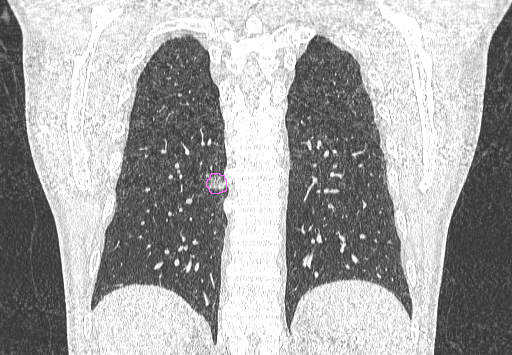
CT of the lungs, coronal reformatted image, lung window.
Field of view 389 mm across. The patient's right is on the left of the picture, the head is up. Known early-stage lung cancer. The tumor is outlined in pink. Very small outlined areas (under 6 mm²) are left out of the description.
Nodule within the mid right lung, about 16 x 15 mm in this plane. This is the known early-stage lung cancer.